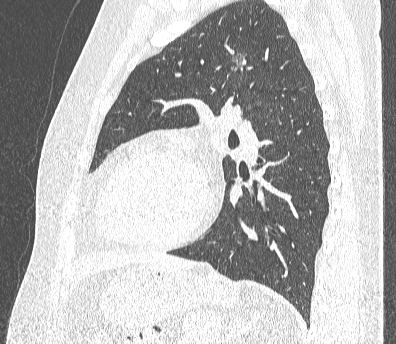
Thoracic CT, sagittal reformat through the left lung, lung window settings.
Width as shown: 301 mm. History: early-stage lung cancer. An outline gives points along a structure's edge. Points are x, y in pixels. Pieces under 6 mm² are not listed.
Two separate areas of tumor are outlined on this plane. The tumor lies in the upper left lung, surrounded by aerated lung. Part 1 measures about 1.8 x 1.2 cm. Part 2 measures about 6 by 3 mm. Part 1. Its outline runs through (236, 51) (240, 55) (242, 51) (245, 51) (247, 55) (247, 61) (244, 63) (244, 66) (241, 66) (239, 68) (238, 71) (236, 70) (233, 71) (232, 70) (233, 64) (235, 67) (237, 66) (235, 57). Part 2. Outline: (231, 55) (233, 57) (232, 62) (230, 60). In keeping with the known early-stage lung cancer.